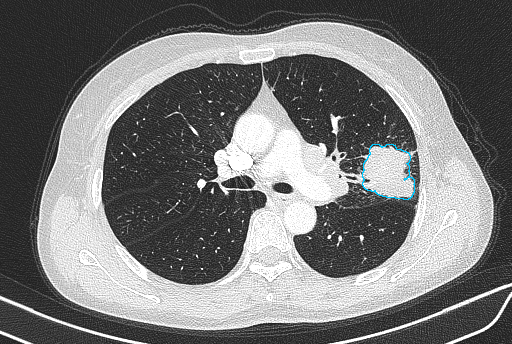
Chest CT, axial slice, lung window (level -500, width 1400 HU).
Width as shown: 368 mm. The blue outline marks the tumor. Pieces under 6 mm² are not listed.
Solid mass in the left lung, surrounded by aerated lung, about 46 x 40 mm in this plane. Primary lung cancer should be considered.